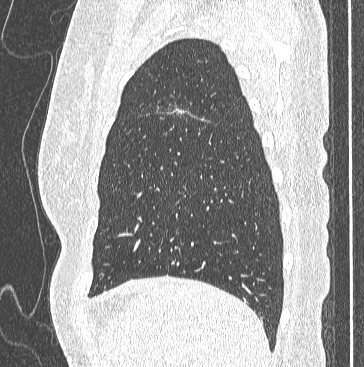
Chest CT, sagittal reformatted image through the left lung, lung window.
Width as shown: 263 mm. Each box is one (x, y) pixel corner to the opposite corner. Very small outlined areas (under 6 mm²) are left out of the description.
On this image: Two separate areas of tumor are outlined on this plane. The tumor lies within the left lung, with aerated lung around it. Part 1 measures about 6 by 5 mm. Part 2 measures about 4 by 4 mm. This plane passes near the tumor's edge. Part 1. Location on the image: (179, 108) to (184, 114). Part 2. Position: (173, 112) to (176, 115).